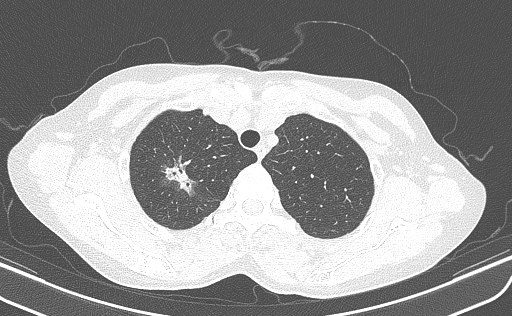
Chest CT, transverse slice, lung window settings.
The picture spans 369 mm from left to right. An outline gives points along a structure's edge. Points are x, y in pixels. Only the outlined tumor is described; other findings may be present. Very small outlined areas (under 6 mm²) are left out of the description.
Lesion within the upper right lung, with aerated lung around it, about 2.8 x 2.0 cm in this plane. Its outline runs through (174, 162) (181, 164) (186, 163) (187, 170) (186, 174) (192, 178) (193, 185) (197, 186) (197, 189) (194, 189) (192, 193) (187, 194) (182, 189) (179, 190) (177, 188) (177, 185) (179, 183) (172, 179) (169, 179) (164, 174) (164, 169). Suspicious for primary lung cancer.